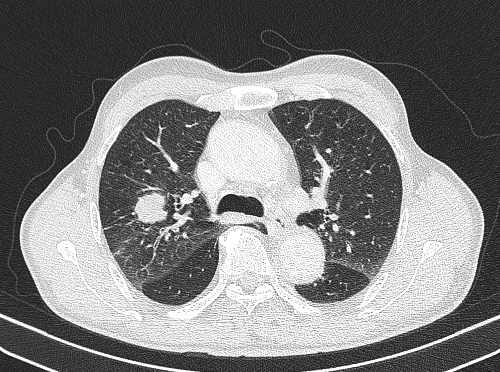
Thoracic CT, axial image, lung window (level -500, width 1400 HU).
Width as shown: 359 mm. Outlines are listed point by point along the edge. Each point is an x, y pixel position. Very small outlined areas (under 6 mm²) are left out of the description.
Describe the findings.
There is a lesion in the right lung, surrounded by aerated lung, measuring about 27 x 25 mm on this slice. Primary lung cancer should be considered.
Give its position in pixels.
Its outline runs through (153, 192) (161, 193) (168, 198) (168, 202) (163, 205) (164, 206) (163, 209) (167, 215) (166, 219) (161, 222) (140, 221) (137, 216) (138, 214) (134, 208) (135, 204) (139, 198) (149, 195).